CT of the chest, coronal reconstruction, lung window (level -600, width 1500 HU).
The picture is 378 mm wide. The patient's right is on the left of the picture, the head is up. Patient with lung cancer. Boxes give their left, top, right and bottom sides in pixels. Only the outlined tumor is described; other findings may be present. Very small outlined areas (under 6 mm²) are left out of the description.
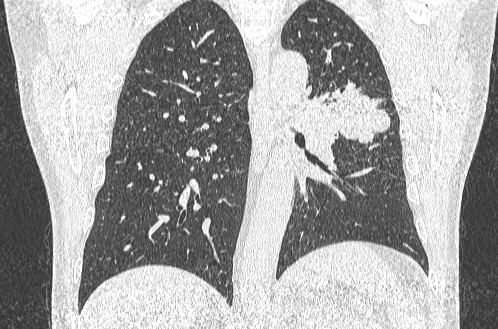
The outlined tumor is cut in two separate parts on this plane. The tumor lies within the mid left lung. Part 1 measures about 61 x 51 mm. Part 2 measures about 15 x 8 mm. Part 1. Its bounding box is left=310, top=88, right=389, bottom=152. Part 2. Its bounding box is left=310, top=125, right=317, bottom=142. In keeping with the known lung cancer.